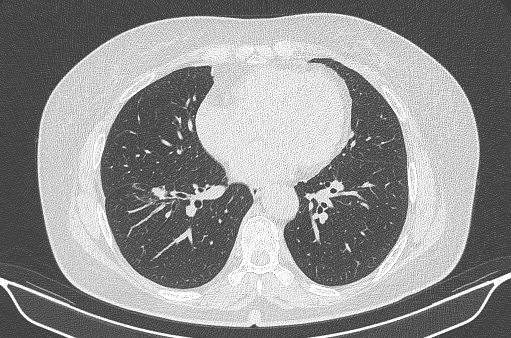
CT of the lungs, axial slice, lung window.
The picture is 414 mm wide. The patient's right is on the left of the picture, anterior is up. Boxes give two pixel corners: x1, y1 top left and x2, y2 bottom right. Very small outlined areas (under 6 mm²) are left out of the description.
There is a nodule within the right lung, with aerated lung around it, measuring about 23 x 15 mm on this slice. Its bounding box is x1=149 y1=184 x2=176 y2=201. Concerning for primary lung cancer.